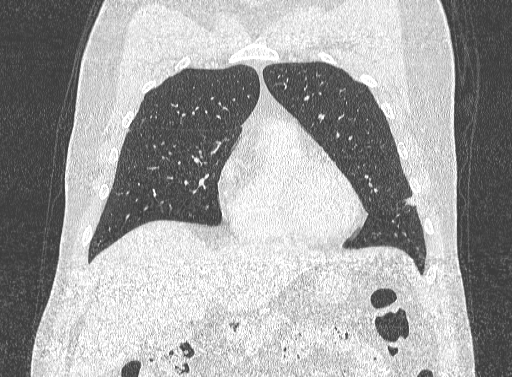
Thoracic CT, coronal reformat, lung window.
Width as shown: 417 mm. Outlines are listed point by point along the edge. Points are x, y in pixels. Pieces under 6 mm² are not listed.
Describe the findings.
Lesion in the left lung, about 1.2 x 1.0 cm in this plane. This plane passes near the tumor's edge.
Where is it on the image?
Outline: 406,194 410,194 413,196 413,202 409,207 408,204 403,202 403,196.